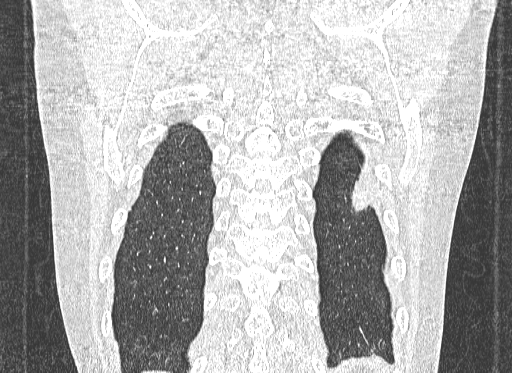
CT of the chest, coronal reformatted image, lung window settings.
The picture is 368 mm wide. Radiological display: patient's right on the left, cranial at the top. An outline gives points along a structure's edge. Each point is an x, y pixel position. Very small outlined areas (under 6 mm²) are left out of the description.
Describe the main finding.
There is a solid lesion in the mid left lung, measuring about 2.7 x 2.4 cm on this plane. Concerning for primary lung cancer.
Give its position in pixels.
Its edge follows (364, 175) (370, 175) (373, 179) (375, 179) (380, 188) (382, 189) (382, 192) (377, 193) (378, 202) (376, 206) (372, 202) (371, 204) (366, 206) (364, 210) (360, 210) (355, 209) (352, 206) (353, 181) (354, 179) (362, 178).